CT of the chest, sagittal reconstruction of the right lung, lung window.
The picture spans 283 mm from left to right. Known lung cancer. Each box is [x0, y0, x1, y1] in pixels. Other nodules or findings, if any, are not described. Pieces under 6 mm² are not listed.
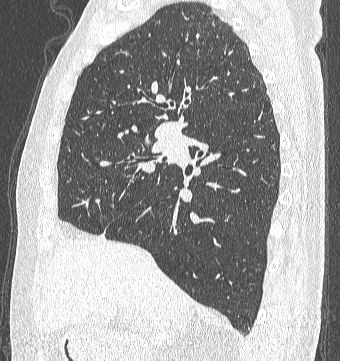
Description: There is a lesion within the upper right lung, with aerated lung around it, measuring about 9 x 5 mm on this plane. This plane passes near the tumor's edge. Location on the image: [195, 28, 201, 37].